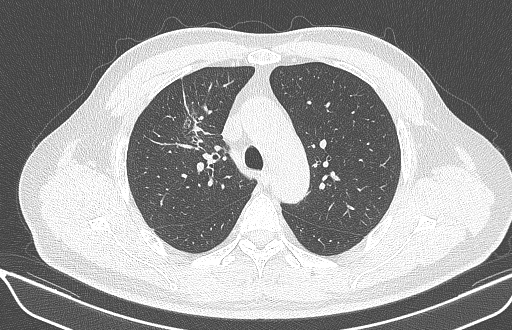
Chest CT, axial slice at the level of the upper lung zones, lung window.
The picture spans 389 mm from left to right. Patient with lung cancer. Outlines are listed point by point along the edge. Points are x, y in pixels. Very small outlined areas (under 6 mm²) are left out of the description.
There is a lesion within the upper right lung, with aerated lung around it, measuring about 2.8 x 1.8 cm on this slice. The tumor is larger on the slices above. Its edge follows 190,112 195,114 195,117 191,120 193,125 190,128 193,132 196,129 201,130 206,136 206,139 203,142 195,141 192,147 187,148 185,147 184,142 189,138 185,133 185,130 188,127 186,122 190,119 188,117.